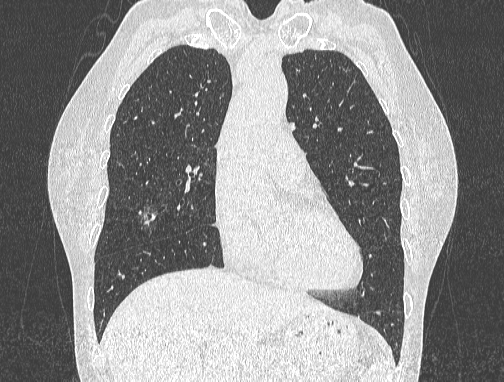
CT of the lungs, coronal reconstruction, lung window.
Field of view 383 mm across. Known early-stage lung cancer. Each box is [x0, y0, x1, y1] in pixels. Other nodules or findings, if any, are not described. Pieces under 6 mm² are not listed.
This plane shows a nodule in the right lung, surrounded by aerated lung, about 21 x 16 mm. Position: [140, 203, 159, 229]. In keeping with the known early-stage lung cancer.